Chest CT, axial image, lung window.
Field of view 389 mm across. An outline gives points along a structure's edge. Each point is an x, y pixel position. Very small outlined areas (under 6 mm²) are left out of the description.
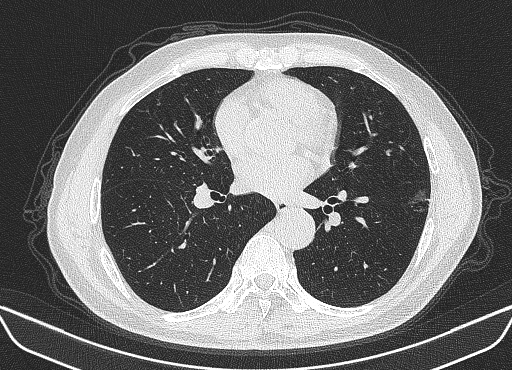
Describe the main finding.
Ground-glass nodule within the mid left lung, about 1.7 x 1.5 cm in this plane. Suspicious for primary lung cancer.
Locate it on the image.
Its outline runs through 421,191 424,191 426,196 426,199 424,201 426,203 425,212 415,209 413,206 411,206 411,203 408,201 409,199 412,198 413,195.